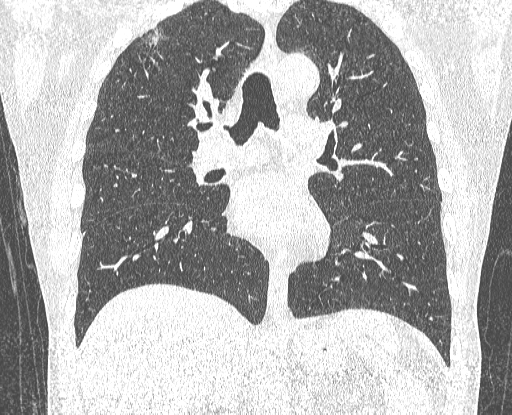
CT of the lungs, coronal reformat, lung window (level -700, width 1500 HU).
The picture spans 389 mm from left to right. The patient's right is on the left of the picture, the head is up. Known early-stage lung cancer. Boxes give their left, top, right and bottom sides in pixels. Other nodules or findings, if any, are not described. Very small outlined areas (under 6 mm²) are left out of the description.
Nodule within the upper right lung, with aerated lung around it, about 13 by 12 mm in this plane. This plane passes near the tumor's edge. It lies within left=149, top=30, right=163, bottom=45.